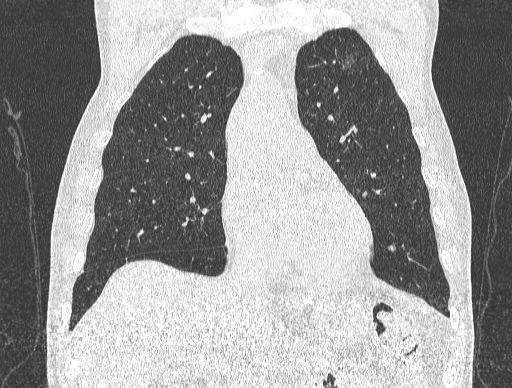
Chest CT, coronal reformat, lung window (level -600, width 1500 HU).
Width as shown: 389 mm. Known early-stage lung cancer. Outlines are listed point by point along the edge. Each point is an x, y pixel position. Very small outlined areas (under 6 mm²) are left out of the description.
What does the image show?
There is a lesion within the upper left lung, with aerated lung around it, measuring about 17 by 13 mm on this plane. This is the known early-stage lung cancer.
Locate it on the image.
Its outline runs through 345,49 347,49 350,53 353,54 354,63 352,69 340,69 339,59 340,57 341,58 343,57 343,51.